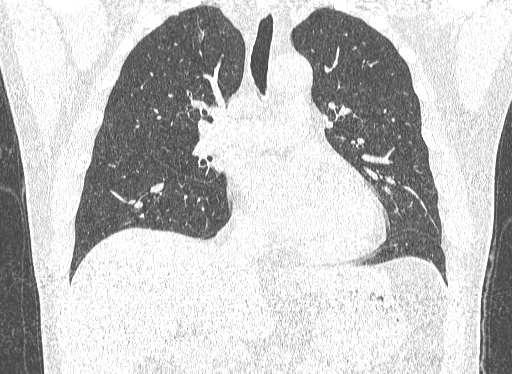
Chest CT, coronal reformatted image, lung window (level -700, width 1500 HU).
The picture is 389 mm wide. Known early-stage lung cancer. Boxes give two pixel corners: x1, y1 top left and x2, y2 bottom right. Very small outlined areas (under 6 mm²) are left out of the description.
- Findings: Nodule within the upper right lung, with aerated lung around it, about 11 x 8 mm in this plane. This plane passes near the tumor's edge.
- Position: x1=198 y1=30 x2=206 y2=41.